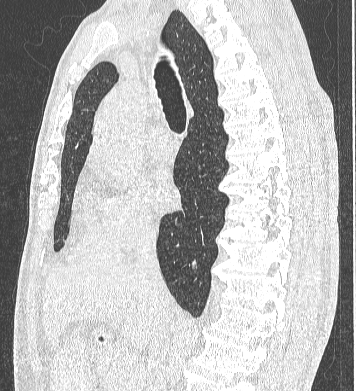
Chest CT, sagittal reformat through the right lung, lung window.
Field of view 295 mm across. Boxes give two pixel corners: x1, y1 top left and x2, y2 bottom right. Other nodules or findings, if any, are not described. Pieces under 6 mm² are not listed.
Findings: Nodule within the lower right lung, about 7 x 5 mm in this plane. Only the margin of the tumor lies in this plane. Position: x1=192 y1=262 x2=197 y2=269.